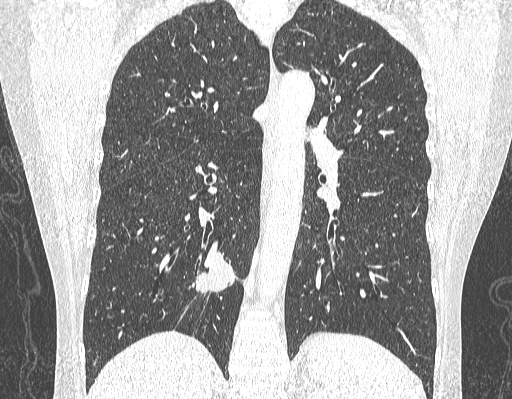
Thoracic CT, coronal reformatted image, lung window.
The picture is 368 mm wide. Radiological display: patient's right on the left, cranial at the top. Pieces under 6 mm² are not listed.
Description: This plane shows a solid mass within the lower right lung, about 33 x 25 mm.
Conclusion: Concerning for primary lung cancer.